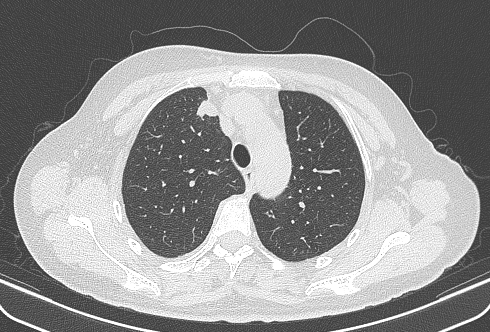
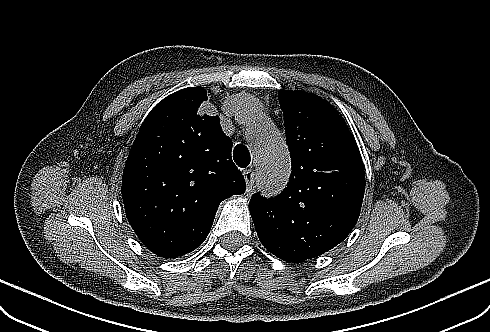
CT of the chest, axial image at the level of the upper lung zones, lung window, then mediastinal window.
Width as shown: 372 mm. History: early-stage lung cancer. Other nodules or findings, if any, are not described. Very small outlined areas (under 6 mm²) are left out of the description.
Description: Solid nodule within the upper right lung, toward the front, about 19 x 17 mm in this plane.
IMPRESSION: In keeping with the known early-stage lung cancer.